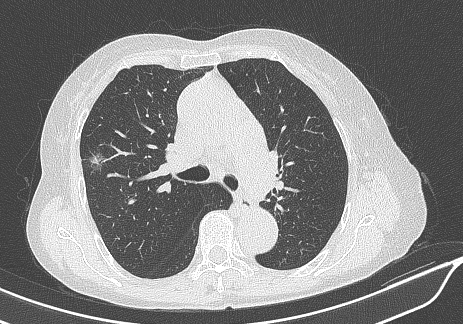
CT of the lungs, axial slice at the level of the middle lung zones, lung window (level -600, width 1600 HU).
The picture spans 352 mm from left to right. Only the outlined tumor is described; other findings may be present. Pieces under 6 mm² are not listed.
- Findings: This slice shows a nodule in the mid right lung, surrounded by aerated lung, about 16 by 14 mm.
- Impression: Concerning for primary lung cancer.